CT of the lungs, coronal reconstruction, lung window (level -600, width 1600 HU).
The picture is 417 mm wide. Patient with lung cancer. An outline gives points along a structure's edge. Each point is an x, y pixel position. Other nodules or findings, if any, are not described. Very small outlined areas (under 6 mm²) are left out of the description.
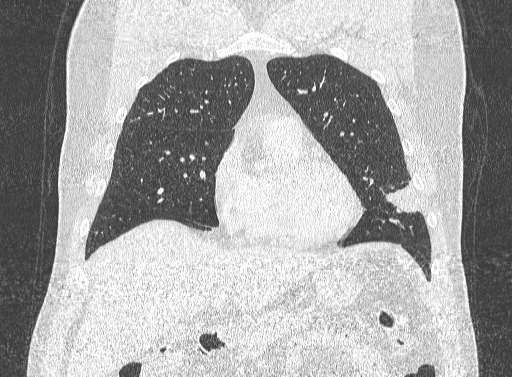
Two separate areas of tumor are outlined on this plane. The tumor lies within the left lung. Part 1 measures about 32 x 28 mm. Part 2 measures about 4 x 4 mm. Part 1. Outline: (408, 180) (411, 180) (416, 184) (417, 189) (415, 194) (420, 204) (419, 214) (414, 218) (411, 218) (405, 213) (398, 213) (394, 208) (391, 208) (390, 204) (386, 202) (386, 196) (391, 193) (396, 193) (397, 189). Part 2. Outline: (388, 184) (391, 184) (391, 187) (388, 187). In keeping with the known lung cancer.